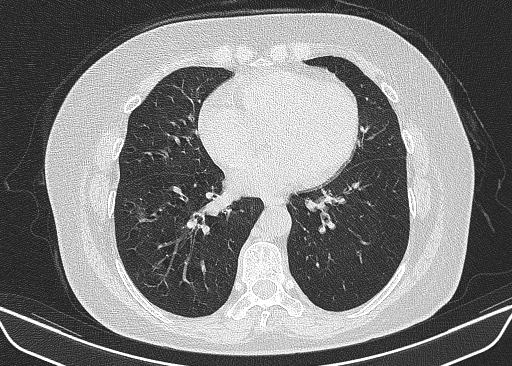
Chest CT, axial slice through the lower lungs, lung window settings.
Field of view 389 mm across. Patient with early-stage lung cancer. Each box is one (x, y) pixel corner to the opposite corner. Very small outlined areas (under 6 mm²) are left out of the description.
Findings: Two separate areas of tumor are outlined on this slice. The tumor lies in the lower right lung, surrounded by aerated lung. Part 1 measures about 7 by 5 mm. Part 2 measures about 4 by 4 mm. This slice lies near the lower end of the tumor. Part 1. Its bounding box is (137, 211) to (145, 217). Part 2. Position: (136, 206) to (139, 209).